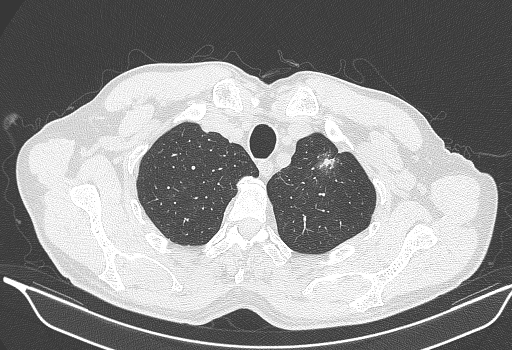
Chest CT, axial slice through the upper lungs, lung window.
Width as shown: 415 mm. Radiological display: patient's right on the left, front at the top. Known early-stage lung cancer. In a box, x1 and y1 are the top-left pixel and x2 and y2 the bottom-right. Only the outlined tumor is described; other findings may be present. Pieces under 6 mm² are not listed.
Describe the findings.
A nodule is seen within the upper left lung, with aerated lung around it; it measures about 18 x 16 mm here. This is the known early-stage lung cancer.
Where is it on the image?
It lies within x1=316 y1=153 x2=337 y2=172.